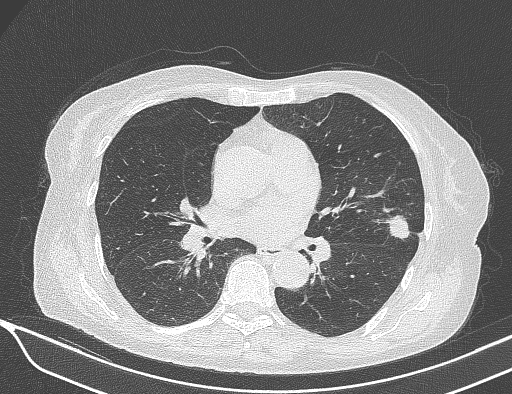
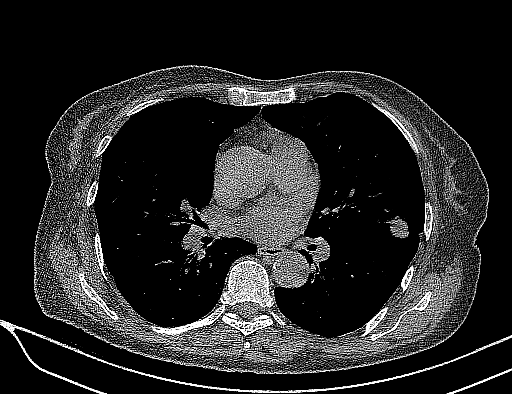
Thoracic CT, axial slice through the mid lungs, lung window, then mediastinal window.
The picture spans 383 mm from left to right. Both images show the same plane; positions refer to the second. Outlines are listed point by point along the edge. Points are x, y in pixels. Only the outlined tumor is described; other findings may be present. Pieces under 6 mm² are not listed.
There is a solid nodule in the mid left lung, surrounded by aerated lung, measuring about 21 x 16 mm on this slice. Outline: 391,214 394,216 396,214 398,215 400,214 405,219 407,224 408,234 404,237 399,238 391,234 390,229 391,227 386,222 386,219. Suspicious for primary lung cancer.